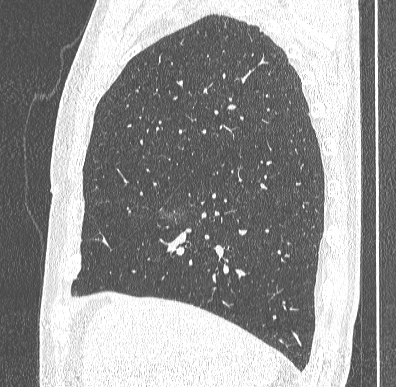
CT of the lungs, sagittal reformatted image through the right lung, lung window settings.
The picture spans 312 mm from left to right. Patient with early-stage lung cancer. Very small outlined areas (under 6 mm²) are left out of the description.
FINDINGS: A nodule is seen in the right lung, surrounded by aerated lung; it measures about 1.8 x 1.4 cm here.
Impression: This is the known early-stage lung cancer.